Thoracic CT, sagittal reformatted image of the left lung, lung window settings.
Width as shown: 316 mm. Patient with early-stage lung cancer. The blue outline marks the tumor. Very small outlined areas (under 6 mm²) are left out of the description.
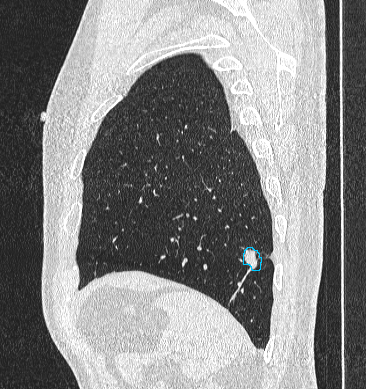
Lesion within the lower left lung, with aerated lung around it, toward the back, about 21 by 15 mm in this plane. Only the margin of the tumor lies in this plane.